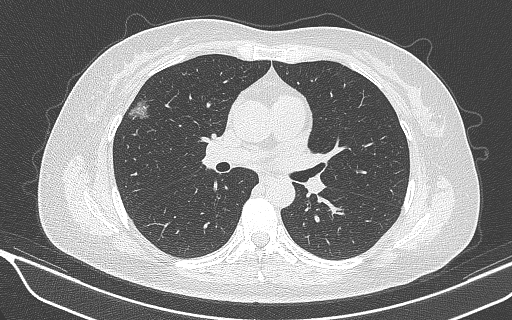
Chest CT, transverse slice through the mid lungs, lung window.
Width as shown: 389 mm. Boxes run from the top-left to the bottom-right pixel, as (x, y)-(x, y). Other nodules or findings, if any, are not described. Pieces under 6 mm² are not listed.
Nodule within the mid right lung, with aerated lung around it, toward the front, about 21 by 15 mm in this plane. Its bounding box is (129, 99)-(150, 119). Concerning for primary lung cancer.